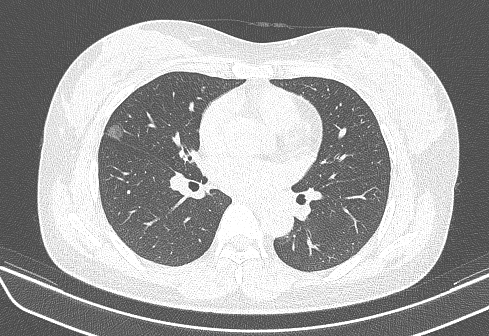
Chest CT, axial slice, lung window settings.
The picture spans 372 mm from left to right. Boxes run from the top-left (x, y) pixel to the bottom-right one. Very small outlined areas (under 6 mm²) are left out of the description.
Findings: This slice shows a nodule within the mid right lung, with aerated lung around it, about 1.4 x 1.2 cm. Its bounding box is (107, 125) to (124, 139).
Conclusion: Concerning for primary lung cancer.